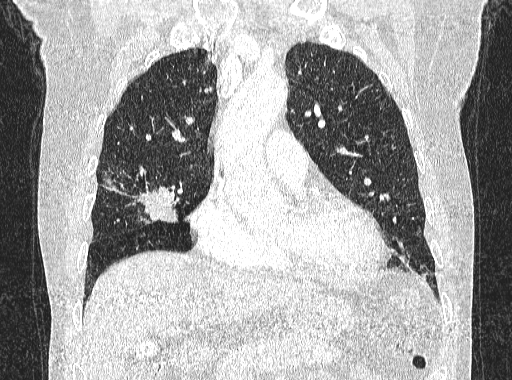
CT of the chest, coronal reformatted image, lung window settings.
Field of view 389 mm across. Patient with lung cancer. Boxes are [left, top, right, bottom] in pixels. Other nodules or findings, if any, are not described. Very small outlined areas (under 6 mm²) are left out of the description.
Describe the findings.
There is a mass in the right lung, surrounded by aerated lung, measuring about 32 x 31 mm on this plane. In keeping with the known lung cancer.
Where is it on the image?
Location on the image: [140, 186, 177, 221].